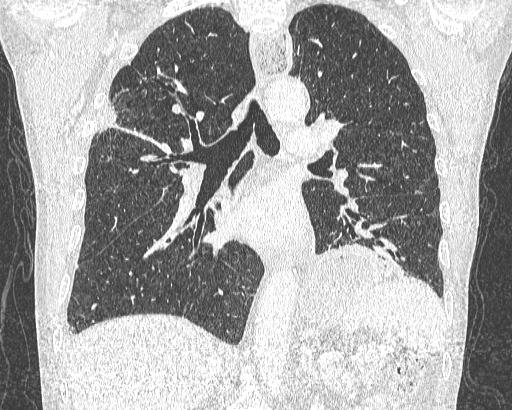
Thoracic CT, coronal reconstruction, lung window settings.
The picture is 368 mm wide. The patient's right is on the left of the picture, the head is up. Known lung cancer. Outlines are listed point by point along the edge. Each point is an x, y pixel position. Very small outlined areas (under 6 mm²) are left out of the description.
This plane shows a lesion in the right lung, about 23 x 17 mm. Its outline runs through 108,109 116,110 118,115 119,128 115,128 113,134 110,134 108,131 105,130 102,130 99,134 96,134 95,129 102,126 101,114 103,111 106,111. In keeping with the known lung cancer.